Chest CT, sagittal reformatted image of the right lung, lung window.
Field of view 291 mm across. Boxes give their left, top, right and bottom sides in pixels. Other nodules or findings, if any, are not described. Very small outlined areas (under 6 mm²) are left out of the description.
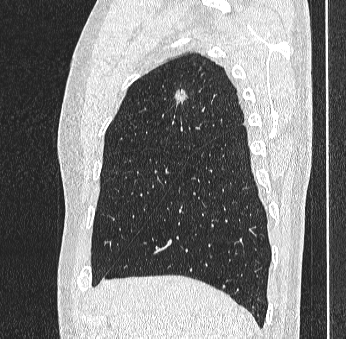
{"findings": "A solid nodule is seen within the right lung, with aerated lung around it; it measures about 1.5 x 1.1 cm here.", "position": "left=175, top=87, right=187, bottom=104.", "impression": "Concerning for primary lung cancer."}